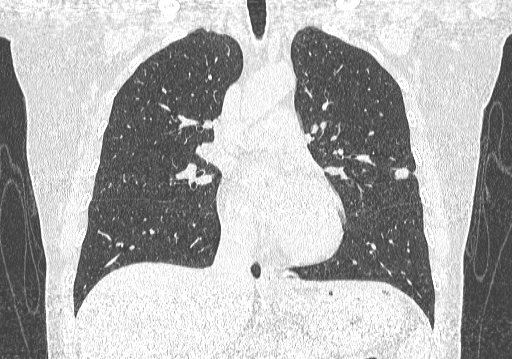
CT of the lungs, coronal reformat, lung window settings.
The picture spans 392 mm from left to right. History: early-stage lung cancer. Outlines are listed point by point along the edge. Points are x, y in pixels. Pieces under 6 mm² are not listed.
Description: This plane shows a nodule in the mid left lung, surrounded by aerated lung, about 11 by 11 mm. Outline: (397, 168) (406, 168) (407, 170) (406, 178) (396, 177) (395, 171).
IMPRESSION: In keeping with the known early-stage lung cancer.